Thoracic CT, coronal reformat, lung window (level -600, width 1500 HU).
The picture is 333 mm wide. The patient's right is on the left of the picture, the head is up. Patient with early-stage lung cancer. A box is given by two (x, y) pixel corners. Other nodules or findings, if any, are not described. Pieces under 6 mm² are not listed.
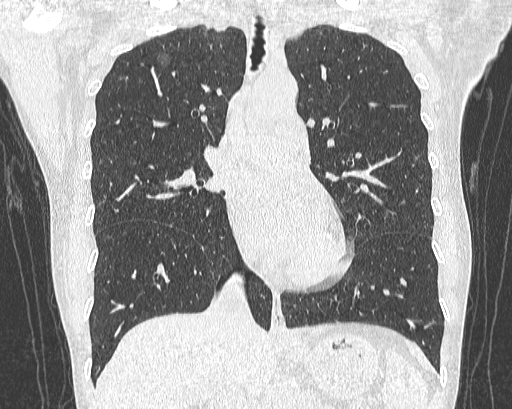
FINDINGS: A nodule is seen within the upper right lung, with aerated lung around it; it measures about 17 x 13 mm here. Location on the image: (156, 52)-(180, 70).
Conclusion: In keeping with the known early-stage lung cancer.